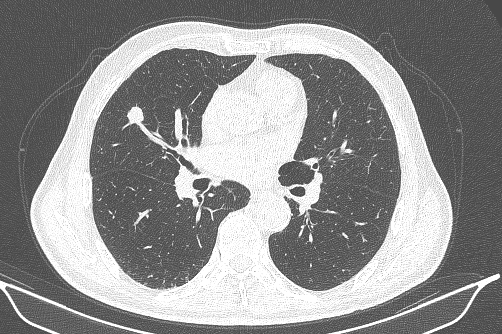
CT of the chest, axial image, lung window (level -700, width 1500 HU).
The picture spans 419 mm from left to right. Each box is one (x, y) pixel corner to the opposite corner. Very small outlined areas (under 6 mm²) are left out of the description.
Solid nodule in the mid right lung, surrounded by aerated lung, toward the front, about 1.8 x 1.5 cm in this plane. Location on the image: (127, 105) to (143, 125). Primary lung cancer should be considered.